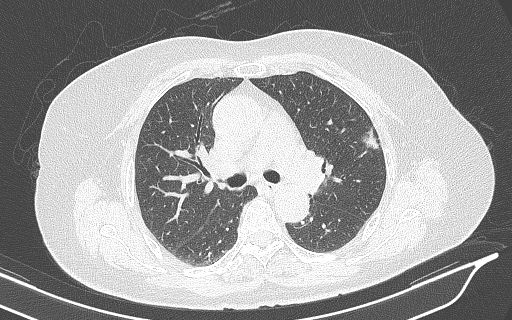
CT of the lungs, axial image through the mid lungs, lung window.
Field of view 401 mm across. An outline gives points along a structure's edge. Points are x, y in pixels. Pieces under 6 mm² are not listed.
This slice shows a nodule within the mid left lung, about 1.6 x 1.6 cm. Outline: 371,130 373,130 375,132 375,136 377,141 379,142 379,146 375,149 367,146 363,147 361,145 362,142 361,139 364,136 364,134. Primary lung cancer should be considered.